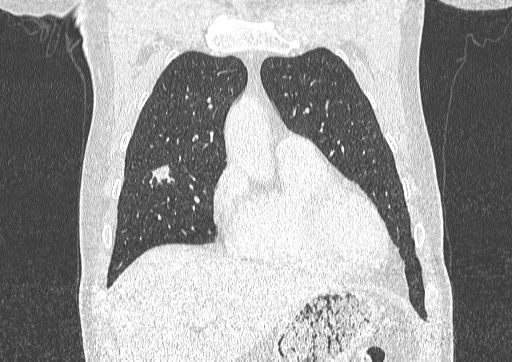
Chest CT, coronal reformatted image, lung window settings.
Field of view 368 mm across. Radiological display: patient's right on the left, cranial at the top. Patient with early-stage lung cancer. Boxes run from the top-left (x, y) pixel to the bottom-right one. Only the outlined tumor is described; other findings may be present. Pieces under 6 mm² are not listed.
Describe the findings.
Nodule in the mid right lung, surrounded by aerated lung, about 14 x 13 mm in this plane. In keeping with the known early-stage lung cancer.
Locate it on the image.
Its bounding box is (153, 164) to (171, 180).